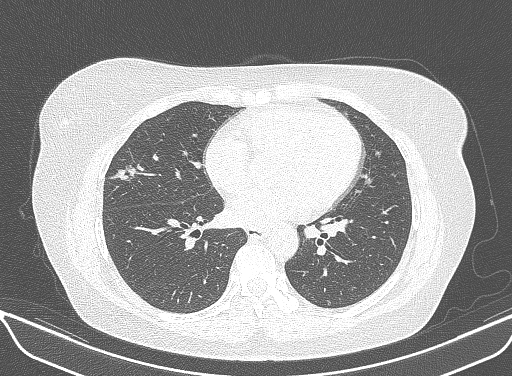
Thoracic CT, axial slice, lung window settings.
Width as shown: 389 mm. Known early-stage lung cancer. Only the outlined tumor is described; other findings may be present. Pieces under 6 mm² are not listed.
- Findings: There is a nodule in the right lung, surrounded by aerated lung, measuring about 1.9 x 1.5 cm on this slice.
- Impression: In keeping with the known early-stage lung cancer.